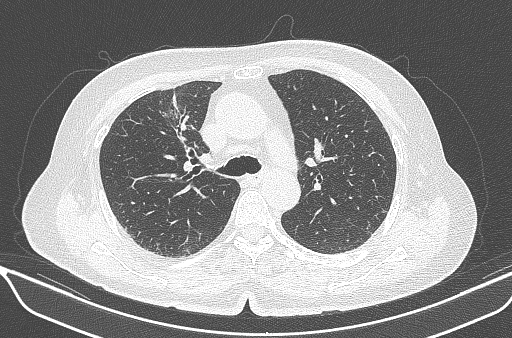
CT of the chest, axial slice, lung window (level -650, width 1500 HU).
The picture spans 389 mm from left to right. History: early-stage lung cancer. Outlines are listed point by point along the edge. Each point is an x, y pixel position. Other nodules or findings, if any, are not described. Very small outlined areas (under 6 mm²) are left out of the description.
Description: Nodule in the right lung, surrounded by aerated lung, anteriorly, about 2.9 x 1.7 cm in this plane. Outline: 173,95 175,96 177,107 183,104 183,110 177,111 177,119 179,122 187,123 188,127 185,130 181,127 177,131 173,130 171,127 179,122 175,120 171,123 164,113 173,108 174,105 171,103 171,96.
Summary: In keeping with the known early-stage lung cancer.